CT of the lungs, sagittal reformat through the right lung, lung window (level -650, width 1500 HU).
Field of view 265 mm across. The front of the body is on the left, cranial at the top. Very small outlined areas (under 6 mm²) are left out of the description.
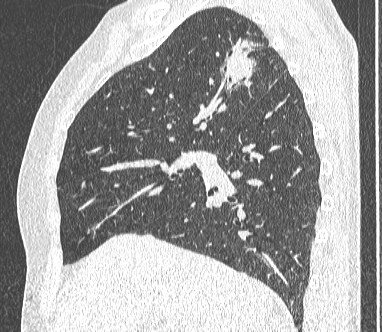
Findings: Solid mass in the upper right lung, surrounded by aerated lung, about 45 x 24 mm in this plane.
Impression: Suspicious for primary lung cancer.